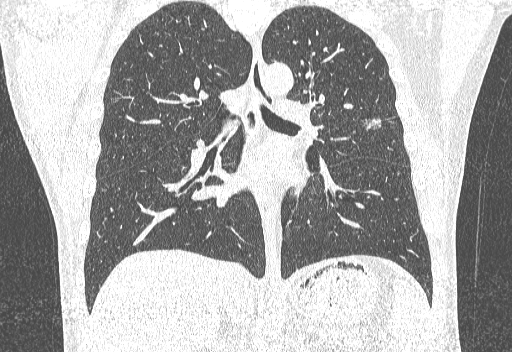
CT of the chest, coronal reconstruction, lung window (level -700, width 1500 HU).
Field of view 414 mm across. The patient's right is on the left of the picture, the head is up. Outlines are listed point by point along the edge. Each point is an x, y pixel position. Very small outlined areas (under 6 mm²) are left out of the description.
- Findings: Nodule within the mid left lung, with aerated lung around it, about 1.7 x 1.4 cm in this plane.
- Position: Its edge follows (370, 116) (380, 117) (382, 125) (379, 127) (378, 130) (367, 130) (366, 127) (363, 125) (363, 120) (368, 119).
- Impression: Concerning for primary lung cancer.